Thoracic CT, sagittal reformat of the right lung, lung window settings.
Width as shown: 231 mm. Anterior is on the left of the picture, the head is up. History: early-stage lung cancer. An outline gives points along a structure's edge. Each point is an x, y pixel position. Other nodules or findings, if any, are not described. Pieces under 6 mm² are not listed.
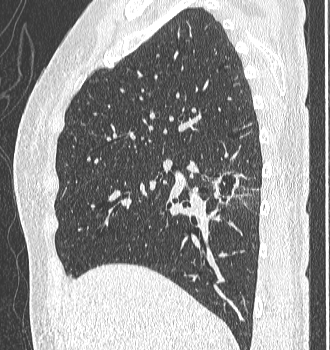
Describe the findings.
This plane shows a nodule within the mid right lung, with aerated lung around it, posteriorly, about 26 by 20 mm. This is the known early-stage lung cancer.
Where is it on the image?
Outline: (229, 169) (232, 170) (238, 177) (238, 202) (236, 199) (235, 201) (224, 205) (220, 202) (214, 201) (211, 192) (213, 189) (213, 180) (216, 177) (219, 177) (225, 170) (227, 172).